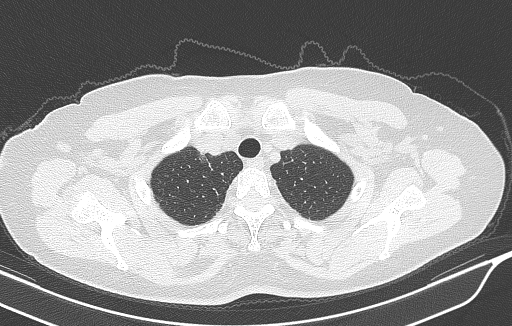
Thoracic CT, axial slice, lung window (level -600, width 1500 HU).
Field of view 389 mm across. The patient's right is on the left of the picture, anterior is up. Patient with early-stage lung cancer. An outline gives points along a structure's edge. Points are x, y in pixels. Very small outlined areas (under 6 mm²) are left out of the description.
Nodule in the upper right lung, about 10 x 7 mm in this plane. Its edge follows (200, 152) (205, 155) (208, 160) (207, 162) (203, 164) (198, 159) (198, 153). In keeping with the known early-stage lung cancer.